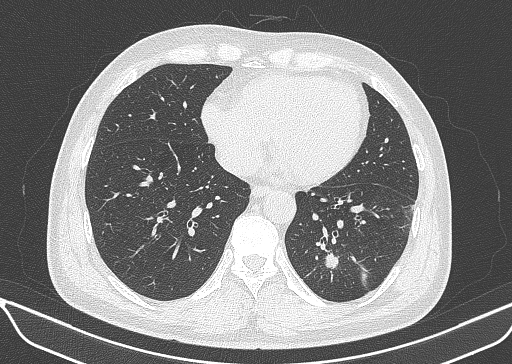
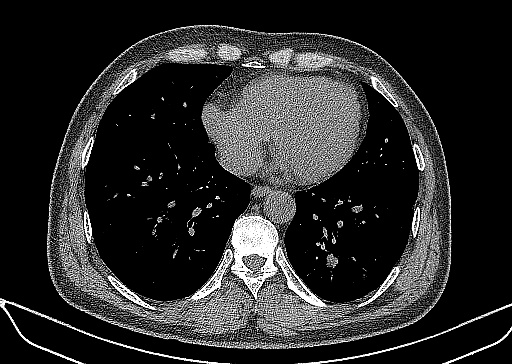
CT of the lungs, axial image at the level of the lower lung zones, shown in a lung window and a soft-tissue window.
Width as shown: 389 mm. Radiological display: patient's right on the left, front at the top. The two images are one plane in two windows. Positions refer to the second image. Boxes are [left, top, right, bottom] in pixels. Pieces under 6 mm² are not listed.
Nodule in the lower left lung, surrounded by aerated lung, posteriorly, about 14 by 12 mm in this plane. The tumor is larger on the slices below. It lies within [325, 254, 338, 269].